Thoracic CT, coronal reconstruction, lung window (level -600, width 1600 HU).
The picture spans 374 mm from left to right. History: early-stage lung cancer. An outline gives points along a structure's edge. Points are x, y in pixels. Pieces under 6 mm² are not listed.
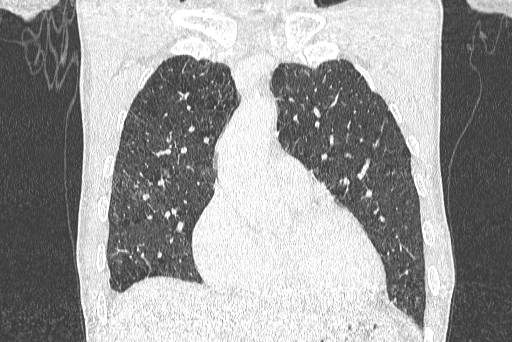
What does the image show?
Nodule within the mid right lung, with aerated lung around it, about 6 by 5 mm in this plane. This plane passes near the tumor's edge.
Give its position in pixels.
Its outline runs through (166, 138) (171, 140) (171, 144) (169, 141) (167, 142) (167, 144).